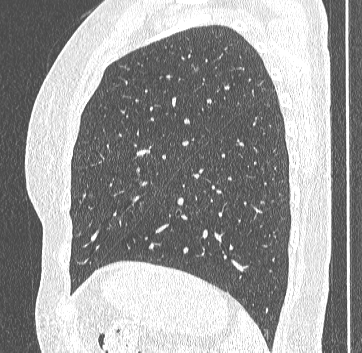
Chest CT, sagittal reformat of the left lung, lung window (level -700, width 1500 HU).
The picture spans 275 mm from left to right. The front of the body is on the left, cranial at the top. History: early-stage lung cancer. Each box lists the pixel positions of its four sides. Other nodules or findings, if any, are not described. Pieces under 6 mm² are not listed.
On this image: This plane shows a nodule in the upper left lung, surrounded by aerated lung, about 10 by 9 mm. Position: left=192, top=62, right=201, bottom=74.
Conclusion: This is the known early-stage lung cancer.